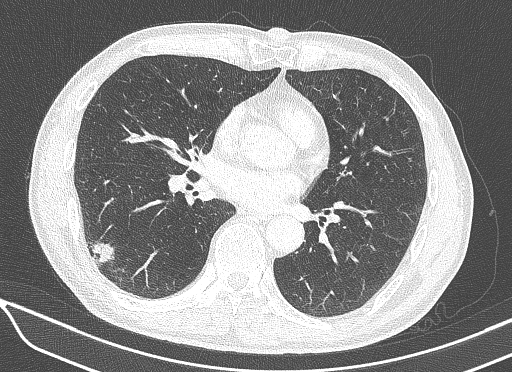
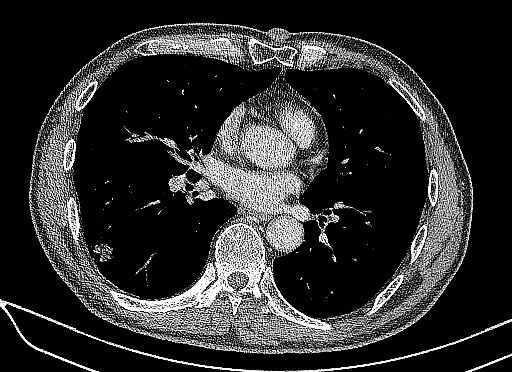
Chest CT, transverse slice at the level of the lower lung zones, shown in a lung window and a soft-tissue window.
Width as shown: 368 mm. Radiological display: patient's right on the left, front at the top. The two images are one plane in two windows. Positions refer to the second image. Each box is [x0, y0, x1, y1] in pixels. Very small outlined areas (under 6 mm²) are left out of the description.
Description: There is a nodule within the lower right lung, with aerated lung around it, toward the back, measuring about 1.8 x 1.5 cm on this slice. Position: [94, 243, 115, 263].
Conclusion: Suspicious for primary lung cancer.